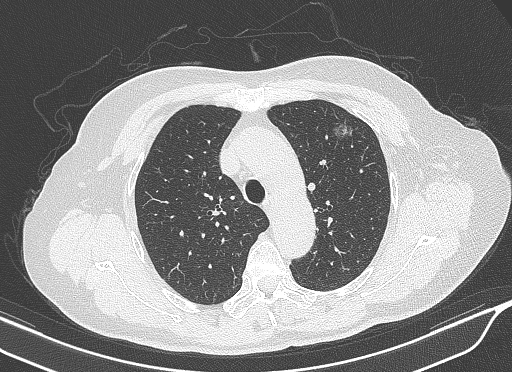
Thoracic CT, transverse slice through the upper lungs, lung window (level -600, width 1500 HU).
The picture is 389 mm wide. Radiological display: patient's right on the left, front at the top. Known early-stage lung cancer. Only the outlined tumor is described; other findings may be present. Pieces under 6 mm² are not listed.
A nodule is seen within the upper left lung, with aerated lung around it, anteriorly; it measures about 18 by 17 mm here. This is the known early-stage lung cancer.